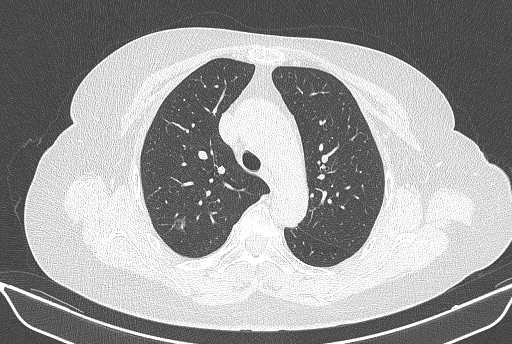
Chest CT, axial image at the level of the upper lung zones, lung window.
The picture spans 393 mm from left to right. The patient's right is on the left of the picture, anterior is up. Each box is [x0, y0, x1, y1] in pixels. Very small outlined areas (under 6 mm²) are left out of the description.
Findings: This slice shows a nodule in the upper right lung, surrounded by aerated lung, toward the back, about 14 x 11 mm. Location on the image: [172, 216, 186, 232].
Summary: Primary lung cancer should be considered.